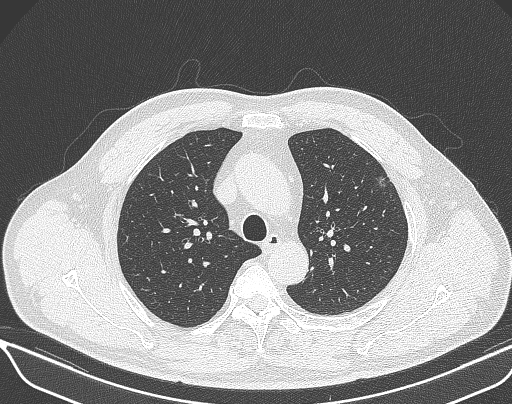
Thoracic CT, series of 5 axial images, cranial to caudal, lung window.
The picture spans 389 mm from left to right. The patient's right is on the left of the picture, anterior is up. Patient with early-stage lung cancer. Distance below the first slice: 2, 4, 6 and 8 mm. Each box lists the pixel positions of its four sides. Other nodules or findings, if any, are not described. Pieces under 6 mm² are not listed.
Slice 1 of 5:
Nodule in the upper left lung, toward the front, about 13 by 12 mm in this plane. Location on the image: left=374, top=176, right=388, bottom=189.
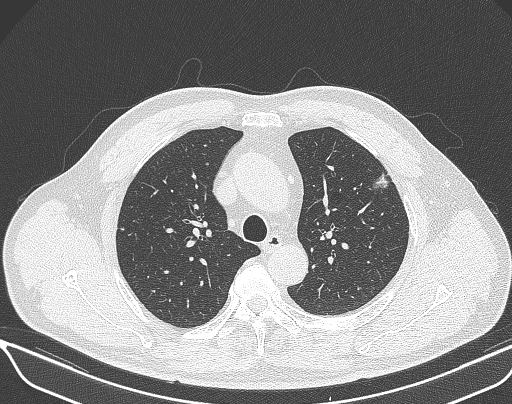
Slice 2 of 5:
It measures about 1.5 x 1.4 cm on this slice.
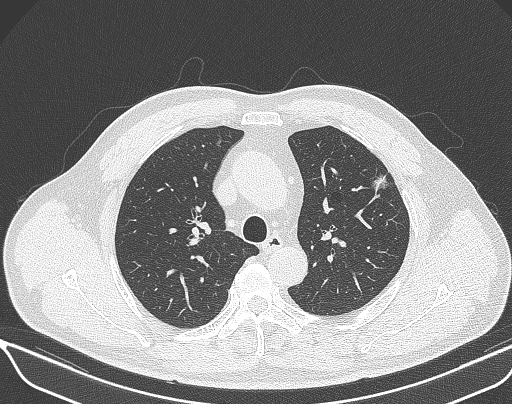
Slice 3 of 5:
Nodule within the upper left lung, with aerated lung around it, toward the front, about 14 x 13 mm in this plane. Its bounding box is left=372, top=175, right=389, bottom=191.
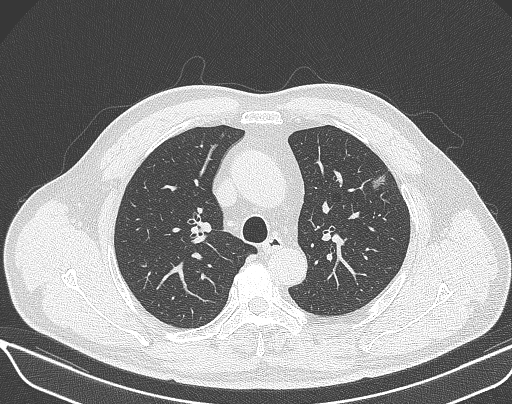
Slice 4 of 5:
At this level it is about 14 x 13 mm. Its bounding box is left=372, top=175, right=388, bottom=189.
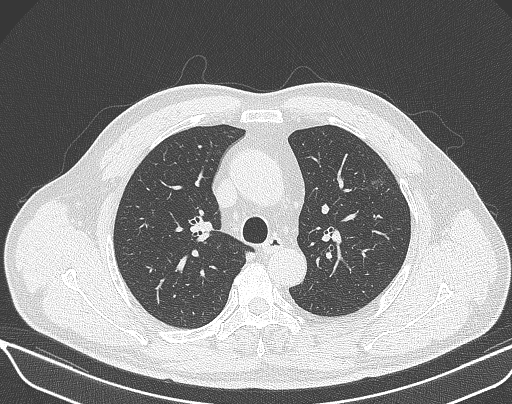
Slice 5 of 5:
The nodule measures about 9 by 8 mm here. The tumor is larger on the slices above. Position: left=374, top=180, right=383, bottom=189.
IMPRESSION: The nodule measures 15 x 14 mm at its widest and spans 13 mm craniocaudally. In keeping with the known early-stage lung cancer.